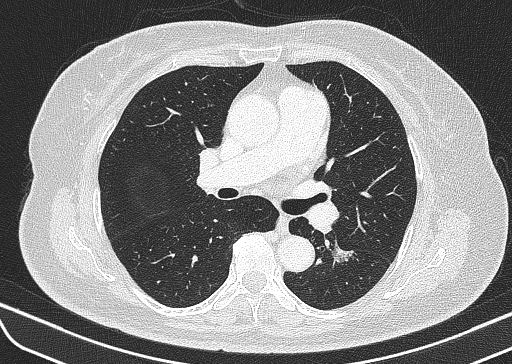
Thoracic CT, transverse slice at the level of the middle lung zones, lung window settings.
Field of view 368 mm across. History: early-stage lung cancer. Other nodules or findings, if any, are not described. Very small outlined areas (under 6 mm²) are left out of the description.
Nodule in the mid left lung, surrounded by aerated lung, posteriorly, about 17 by 14 mm in this plane. This is the known early-stage lung cancer.